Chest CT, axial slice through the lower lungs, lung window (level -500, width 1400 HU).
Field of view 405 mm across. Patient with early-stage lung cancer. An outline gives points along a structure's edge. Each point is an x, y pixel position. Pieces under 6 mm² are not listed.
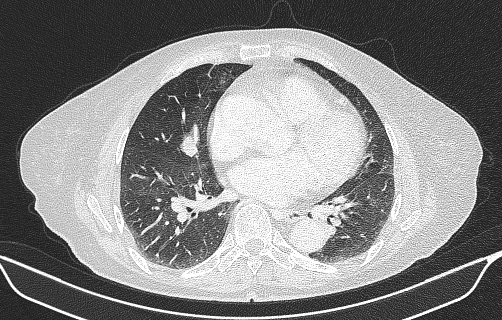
Findings: There is a solid nodule within the lower right lung, with aerated lung around it, measuring about 24 by 17 mm on this slice. Outline: 187,132 192,134 194,136 194,138 200,143 200,145 196,148 199,151 198,153 199,156 196,160 193,160 185,154 180,148 181,145 180,143.
Impression: In keeping with the known early-stage lung cancer.